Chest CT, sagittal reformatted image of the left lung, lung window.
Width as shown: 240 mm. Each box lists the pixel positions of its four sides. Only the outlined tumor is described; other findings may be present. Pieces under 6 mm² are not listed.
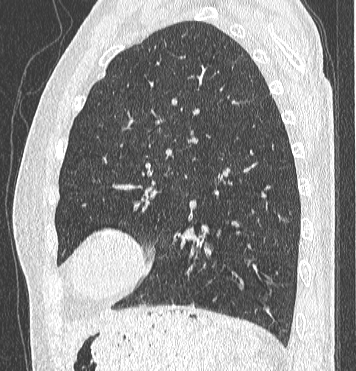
On this image: There is a nodule within the mid left lung, with aerated lung around it, measuring about 7 by 6 mm on this plane. This plane passes near the tumor's edge. Location on the image: left=218, top=172, right=227, bottom=179.